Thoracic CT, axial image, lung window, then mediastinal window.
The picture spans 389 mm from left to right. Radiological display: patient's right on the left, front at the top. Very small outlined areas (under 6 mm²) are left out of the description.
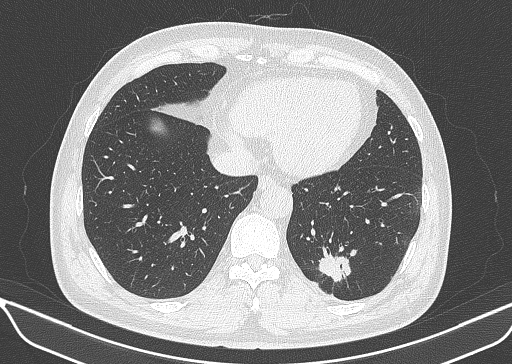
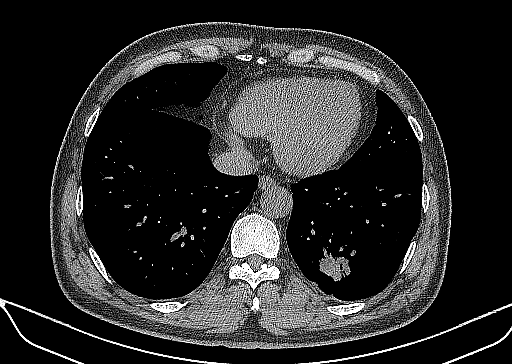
- Findings: Solid nodule in the lower left lung, surrounded by aerated lung, posteriorly, about 27 by 24 mm in this plane.
- Appearance: It has a median density of about 20 HU.
- Impression: Suspicious for primary lung cancer.